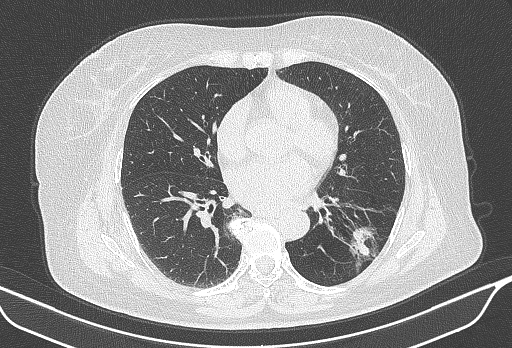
Chest CT, axial image, lung window settings.
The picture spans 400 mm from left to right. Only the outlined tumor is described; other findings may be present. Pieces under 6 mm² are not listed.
Description: Mass within the lower left lung, posteriorly, about 30 x 24 mm in this plane.
Impression: Suspicious for primary lung cancer.